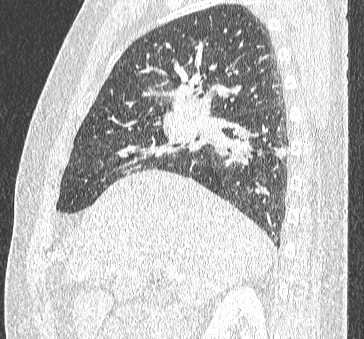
CT of the lungs, sagittal reformatted image of the right lung, lung window.
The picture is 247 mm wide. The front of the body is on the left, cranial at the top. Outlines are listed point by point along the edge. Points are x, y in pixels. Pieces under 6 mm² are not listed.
Lesion within the right lung, toward the back, about 12 x 10 mm in this plane. Only the margin of the tumor lies in this plane. Outline: 280,145 286,146 287,151 282,157 275,157 272,154 272,149 274,146.